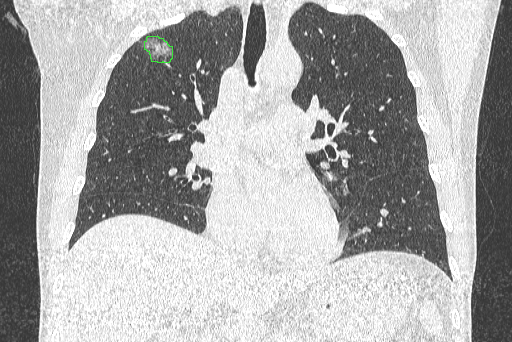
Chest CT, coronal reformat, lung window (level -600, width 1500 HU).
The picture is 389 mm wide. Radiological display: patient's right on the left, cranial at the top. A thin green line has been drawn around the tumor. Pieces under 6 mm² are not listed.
Nodule within the upper right lung, with aerated lung around it, about 24 by 18 mm in this plane. Concerning for primary lung cancer.